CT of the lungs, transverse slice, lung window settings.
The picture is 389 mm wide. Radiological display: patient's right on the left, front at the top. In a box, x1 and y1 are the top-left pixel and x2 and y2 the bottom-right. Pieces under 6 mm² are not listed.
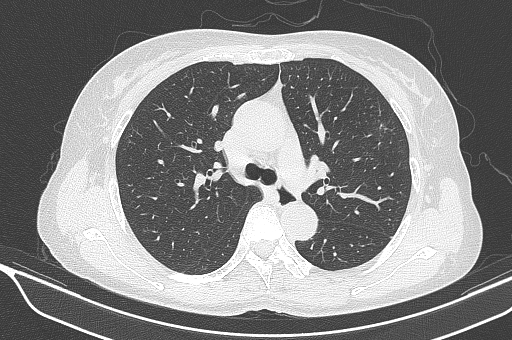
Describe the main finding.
There is a nodule within the left lung, with aerated lung around it, measuring about 12 x 6 mm on this slice. The tumor is larger on the slices above.
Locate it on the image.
Its bounding box is x1=377 y1=125 x2=392 y2=131.